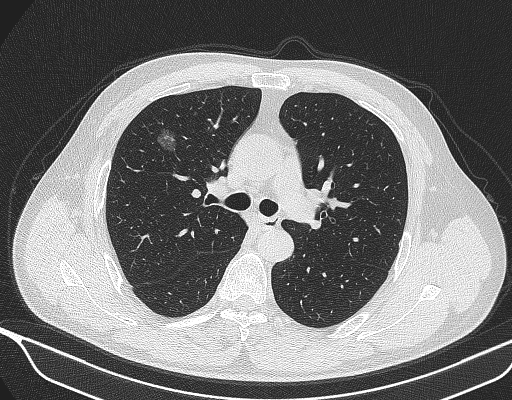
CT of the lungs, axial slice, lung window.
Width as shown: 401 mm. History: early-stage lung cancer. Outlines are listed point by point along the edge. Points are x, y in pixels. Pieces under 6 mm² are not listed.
On this image: Ground-glass nodule within the mid right lung, with aerated lung around it, toward the front, about 19 x 14 mm in this plane. Outline: (166, 129) (170, 129) (171, 132) (174, 134) (176, 148) (174, 151) (171, 149) (168, 150) (164, 148) (163, 145) (158, 140) (158, 137) (160, 134) (162, 134) (163, 131).
IMPRESSION: In keeping with the known early-stage lung cancer.